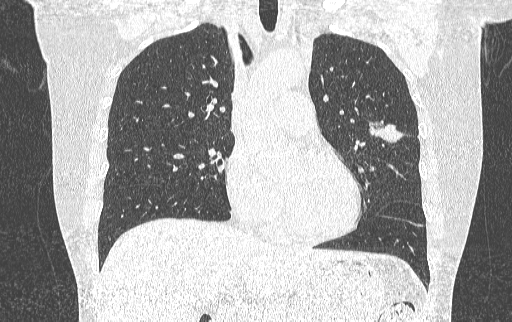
CT of the chest, coronal reformat, lung window settings.
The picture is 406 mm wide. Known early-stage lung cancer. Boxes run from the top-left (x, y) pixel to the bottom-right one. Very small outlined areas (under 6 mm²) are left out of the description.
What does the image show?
Solid lesion in the mid left lung, surrounded by aerated lung, about 29 x 18 mm in this plane. This is the known early-stage lung cancer.
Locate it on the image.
Location on the image: (368, 121) to (401, 142).